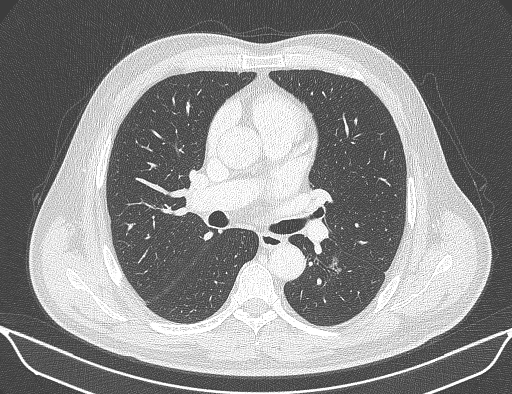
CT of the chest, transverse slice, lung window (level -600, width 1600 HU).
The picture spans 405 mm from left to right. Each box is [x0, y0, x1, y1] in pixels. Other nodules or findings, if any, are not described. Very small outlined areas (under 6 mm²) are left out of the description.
On this image: Nodule in the mid left lung, surrounded by aerated lung, toward the back, about 16 by 13 mm in this plane. It lies within [326, 257, 341, 276].
Summary: Concerning for primary lung cancer.